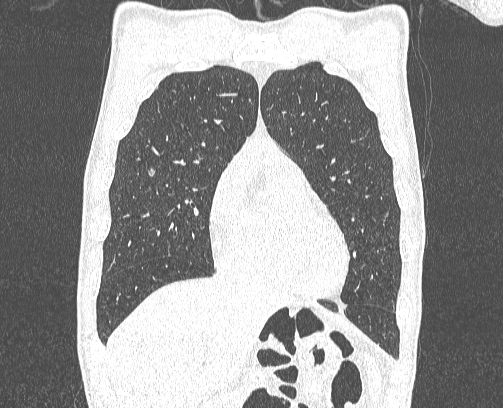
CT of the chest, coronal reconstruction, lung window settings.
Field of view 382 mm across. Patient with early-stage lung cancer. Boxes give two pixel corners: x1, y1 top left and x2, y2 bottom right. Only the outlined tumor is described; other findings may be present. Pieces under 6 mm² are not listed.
FINDINGS: There is a nodule in the mid right lung, surrounded by aerated lung, measuring about 10 x 7 mm on this plane. This plane passes near the tumor's edge. Location on the image: x1=149 y1=167 x2=156 y2=178.